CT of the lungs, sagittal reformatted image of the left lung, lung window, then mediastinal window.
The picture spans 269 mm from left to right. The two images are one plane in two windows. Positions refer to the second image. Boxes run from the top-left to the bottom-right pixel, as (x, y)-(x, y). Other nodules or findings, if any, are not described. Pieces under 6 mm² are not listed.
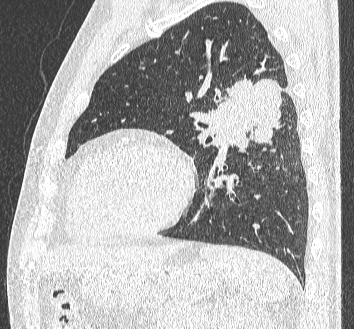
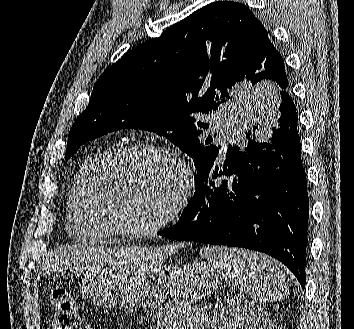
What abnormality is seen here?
Solid mass within the mid left lung, posteriorly, about 74 by 52 mm in this plane. Suspicious for primary lung cancer.
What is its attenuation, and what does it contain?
It has a median attenuation of about 20 HU.
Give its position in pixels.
It lies within (199, 78)-(284, 153).